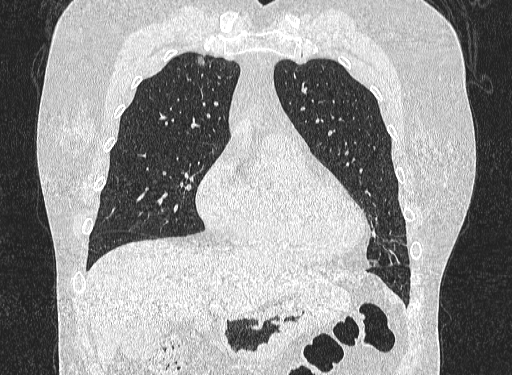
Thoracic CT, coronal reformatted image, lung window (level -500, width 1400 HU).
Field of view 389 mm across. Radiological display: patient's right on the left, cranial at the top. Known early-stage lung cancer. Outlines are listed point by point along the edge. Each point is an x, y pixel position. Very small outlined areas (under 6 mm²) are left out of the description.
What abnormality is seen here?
A nodule is seen within the upper right lung; it measures about 10 x 8 mm here. This plane passes near the tumor's edge.
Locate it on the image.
Its edge follows (198, 55) (202, 55) (204, 58) (205, 61) (204, 65) (202, 65) (201, 63) (200, 65) (198, 65) (195, 62).